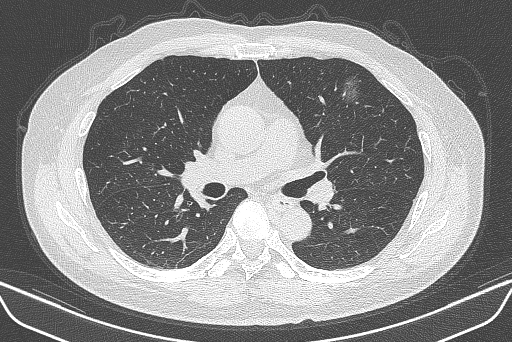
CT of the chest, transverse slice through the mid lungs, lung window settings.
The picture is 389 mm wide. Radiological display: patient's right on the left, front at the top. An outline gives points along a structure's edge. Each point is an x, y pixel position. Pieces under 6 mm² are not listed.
Findings: Ground-glass nodule within the mid left lung, with aerated lung around it, toward the front, about 23 x 14 mm in this plane. Its outline runs through (351, 76) (353, 76) (358, 81) (360, 91) (358, 102) (353, 105) (348, 103) (342, 95) (343, 93) (342, 91) (345, 85) (344, 80).
Impression: Primary lung cancer should be considered.